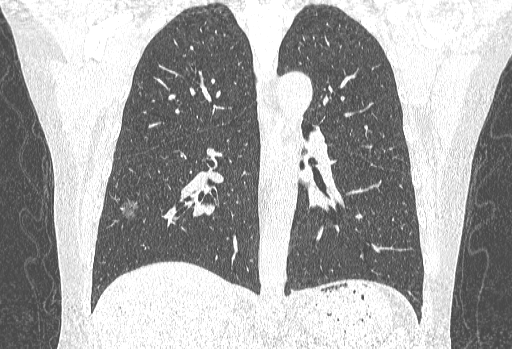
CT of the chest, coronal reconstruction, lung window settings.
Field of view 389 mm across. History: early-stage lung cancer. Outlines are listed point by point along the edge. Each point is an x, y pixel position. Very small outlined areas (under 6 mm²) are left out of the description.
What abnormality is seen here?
Nodule within the lower right lung, with aerated lung around it, about 1.7 x 1.6 cm in this plane. In keeping with the known early-stage lung cancer.
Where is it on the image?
Outline: 126,199 136,200 137,203 140,204 140,210 134,211 132,219 129,216 128,217 125,216 124,213 121,211 121,208.